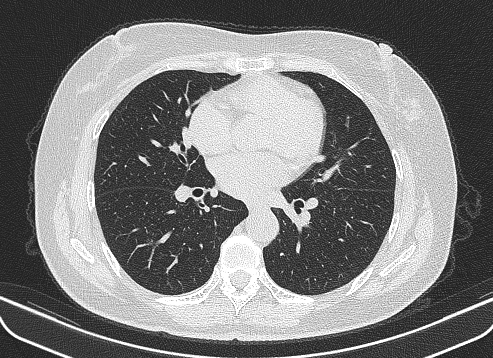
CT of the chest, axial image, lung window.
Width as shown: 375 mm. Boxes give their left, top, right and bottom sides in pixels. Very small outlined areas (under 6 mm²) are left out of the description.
Findings: Nodule within the mid right lung, with aerated lung around it, posteriorly, about 7 by 6 mm in this plane. The tumor is larger on the slices above. Position: left=147, top=238, right=154, bottom=243.